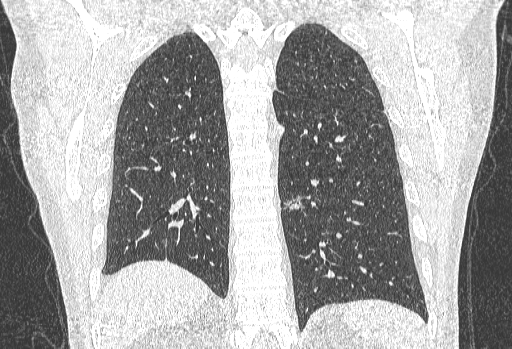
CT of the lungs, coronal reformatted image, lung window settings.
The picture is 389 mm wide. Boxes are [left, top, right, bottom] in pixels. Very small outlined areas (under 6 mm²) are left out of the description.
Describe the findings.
This plane shows a nodule in the lower left lung, about 16 x 14 mm. Primary lung cancer should be considered.
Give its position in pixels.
It lies within [286, 197, 304, 210].